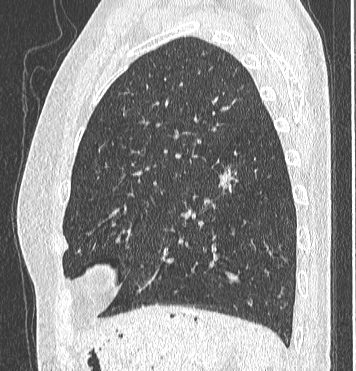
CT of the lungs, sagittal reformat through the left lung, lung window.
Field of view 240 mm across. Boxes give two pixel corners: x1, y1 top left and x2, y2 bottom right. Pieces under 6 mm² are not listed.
This plane shows a solid nodule in the mid left lung, surrounded by aerated lung, posteriorly, about 1.7 x 1.4 cm. Location on the image: x1=217 y1=169 x2=235 y2=189. Suspicious for primary lung cancer.